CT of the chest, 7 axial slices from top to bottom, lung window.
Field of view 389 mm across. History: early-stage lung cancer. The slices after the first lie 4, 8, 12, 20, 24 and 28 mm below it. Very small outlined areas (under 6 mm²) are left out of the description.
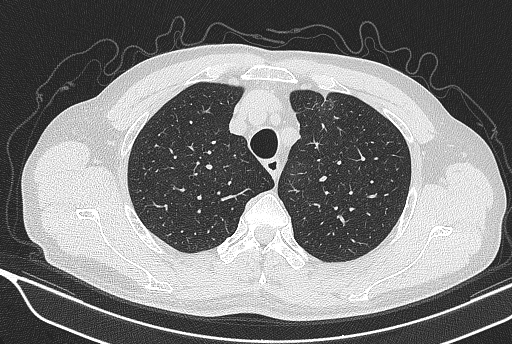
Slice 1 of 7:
This slice shows a nodule within the upper left lung, with aerated lung around it, anteriorly, about 15 by 13 mm.
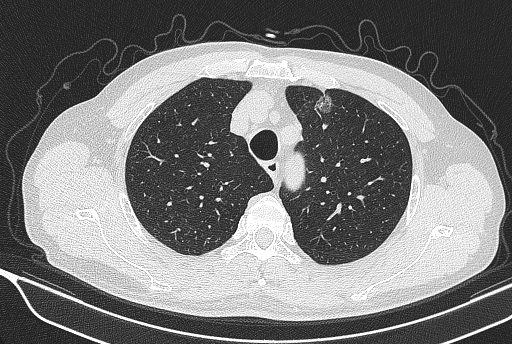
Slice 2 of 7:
It measures about 20 x 18 mm on this slice.
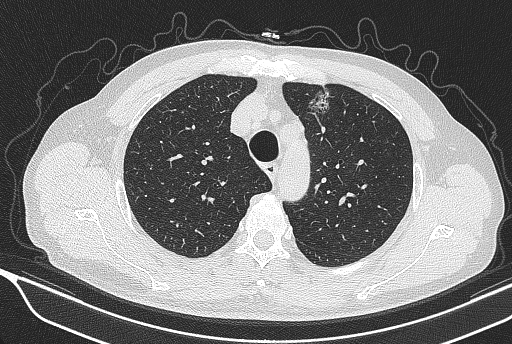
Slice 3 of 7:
At this level it is about 22 x 18 mm.
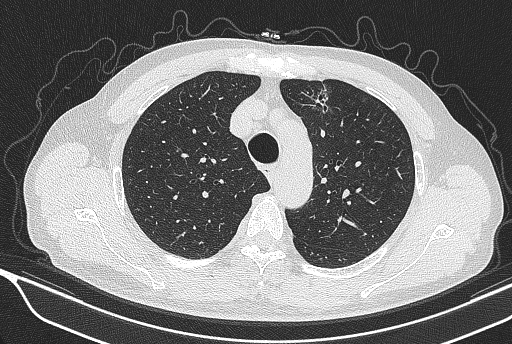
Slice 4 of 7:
A nodule is seen in the upper left lung, anteriorly; it measures about 24 by 23 mm here.
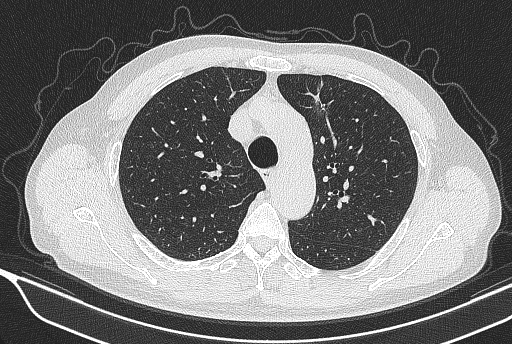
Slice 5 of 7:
There is a nodule in the upper left lung, surrounded by aerated lung, anteriorly, measuring about 24 x 14 mm on this slice.
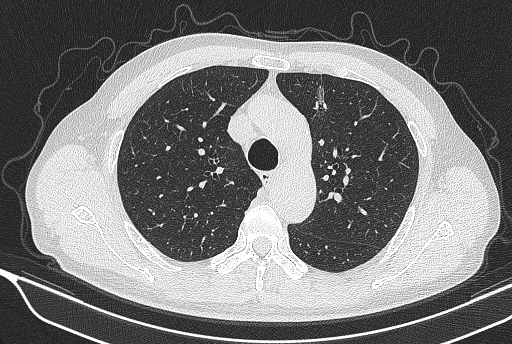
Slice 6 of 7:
The nodule measures about 24 by 15 mm here.
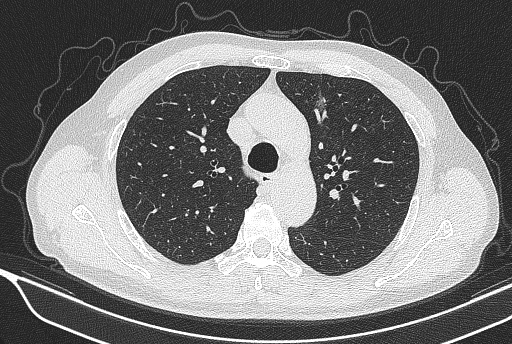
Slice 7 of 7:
The nodule measures about 22 x 12 mm here.
Impression: The nodule measures 24 x 23 mm at its widest and spans 39 mm craniocaudally. In keeping with the known early-stage lung cancer.